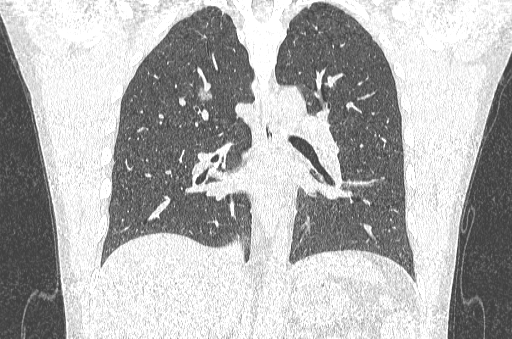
Thoracic CT, coronal reformatted image, lung window (level -650, width 1500 HU).
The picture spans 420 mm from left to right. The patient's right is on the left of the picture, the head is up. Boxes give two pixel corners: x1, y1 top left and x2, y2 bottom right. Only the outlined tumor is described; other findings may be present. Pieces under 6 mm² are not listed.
Description: A nodule is seen within the right lung, with aerated lung around it; it measures about 1.7 x 1.3 cm here. It lies within x1=197 y1=84 x2=212 y2=103.
Impression: Suspicious for primary lung cancer.